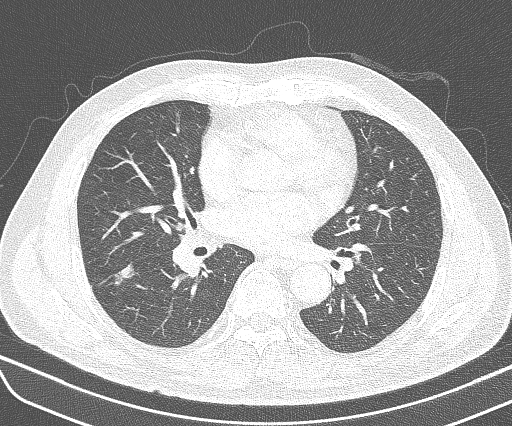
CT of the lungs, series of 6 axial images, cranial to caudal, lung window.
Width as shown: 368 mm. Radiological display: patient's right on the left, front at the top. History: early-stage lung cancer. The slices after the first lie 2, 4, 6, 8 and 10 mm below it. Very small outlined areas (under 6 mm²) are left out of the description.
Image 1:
This slice shows a solid nodule within the mid right lung, with aerated lung around it, about 16 x 12 mm.
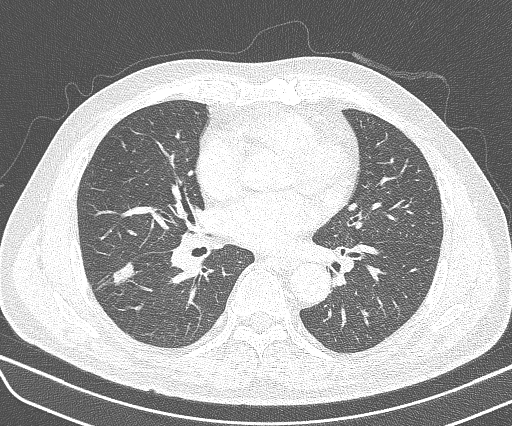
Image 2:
At this level it is about 19 x 12 mm.
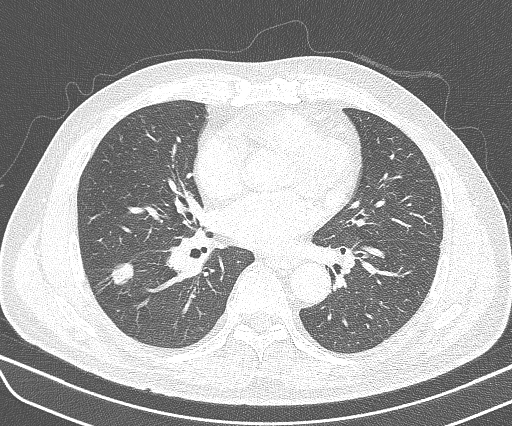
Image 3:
A solid nodule is seen within the right lung, with aerated lung around it; it measures about 19 x 15 mm here.
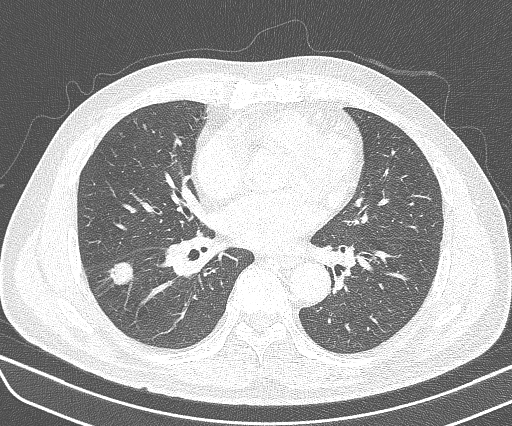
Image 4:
At this level it is about 1.9 x 1.7 cm.
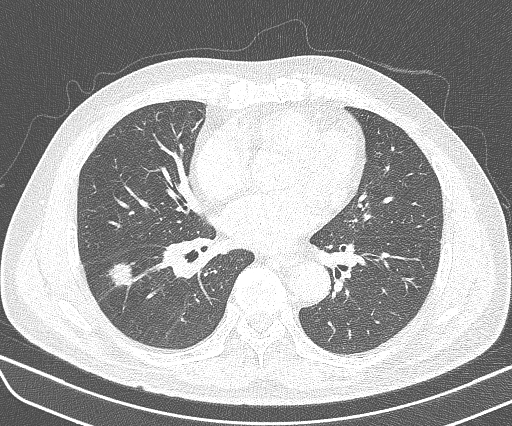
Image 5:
It measures about 19 by 17 mm on this slice.
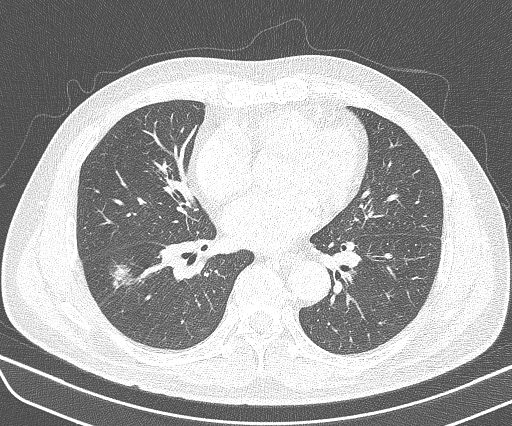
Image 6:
The solid nodule measures about 1.9 x 1.6 cm here.
Summary: Solid nodule measuring 19 x 17 mm on its widest slice and 18 mm from top to bottom, volume about 2.5 mL. In keeping with the known early-stage lung cancer.